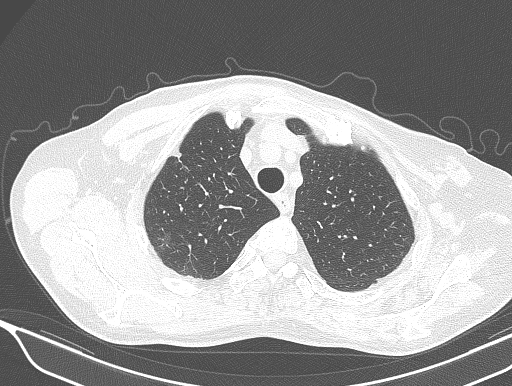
CT of the lungs, axial slice, lung window settings.
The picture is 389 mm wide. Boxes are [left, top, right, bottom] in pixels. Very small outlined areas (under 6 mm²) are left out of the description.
Nodule in the upper right lung, surrounded by aerated lung, posteriorly, about 11 x 9 mm in this plane. This slice lies near the upper end of the tumor. It lies within [160, 233, 170, 246].